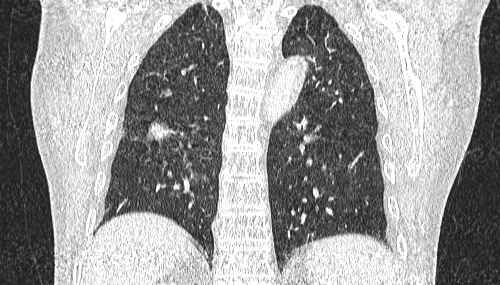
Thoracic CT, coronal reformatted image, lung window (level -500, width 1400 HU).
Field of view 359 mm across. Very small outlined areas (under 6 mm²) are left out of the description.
- Findings: There is a solid nodule within the mid right lung, with aerated lung around it, measuring about 1.8 x 1.6 cm on this plane.
- Impression: Concerning for primary lung cancer.